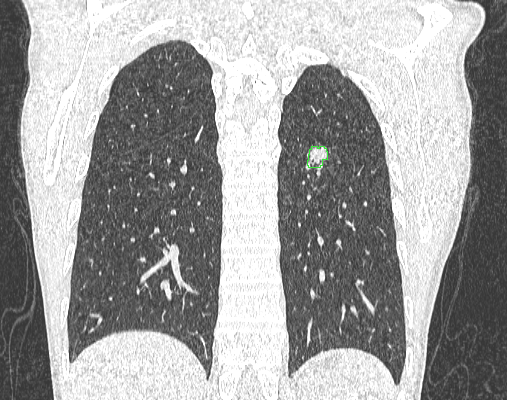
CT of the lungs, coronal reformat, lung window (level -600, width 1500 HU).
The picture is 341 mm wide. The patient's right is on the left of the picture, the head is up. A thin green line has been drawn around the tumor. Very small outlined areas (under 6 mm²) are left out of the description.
FINDINGS: A nodule is seen in the mid left lung, surrounded by aerated lung; it measures about 16 by 13 mm here.
Impression: Suspicious for primary lung cancer.